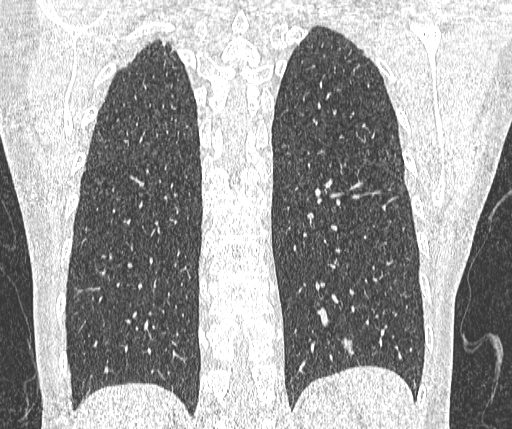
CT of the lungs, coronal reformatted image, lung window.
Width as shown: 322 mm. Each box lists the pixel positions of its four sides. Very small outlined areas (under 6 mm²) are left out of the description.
Solid nodule in the lower left lung, surrounded by aerated lung, about 1.4 x 1.0 cm in this plane. Position: left=341, top=337, right=355, bottom=355. Concerning for primary lung cancer.